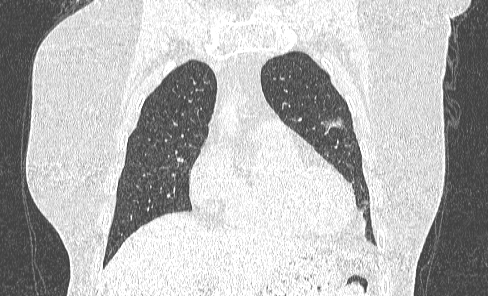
CT of the chest, coronal reformatted image, lung window (level -650, width 1500 HU).
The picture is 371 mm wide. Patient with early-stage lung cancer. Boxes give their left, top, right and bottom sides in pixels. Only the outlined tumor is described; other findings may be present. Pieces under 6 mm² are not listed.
- Findings: There is a nodule in the mid left lung, surrounded by aerated lung, measuring about 20 by 14 mm on this plane.
- Position: left=320, top=116, right=344, bottom=129.
- Impression: In keeping with the known early-stage lung cancer.